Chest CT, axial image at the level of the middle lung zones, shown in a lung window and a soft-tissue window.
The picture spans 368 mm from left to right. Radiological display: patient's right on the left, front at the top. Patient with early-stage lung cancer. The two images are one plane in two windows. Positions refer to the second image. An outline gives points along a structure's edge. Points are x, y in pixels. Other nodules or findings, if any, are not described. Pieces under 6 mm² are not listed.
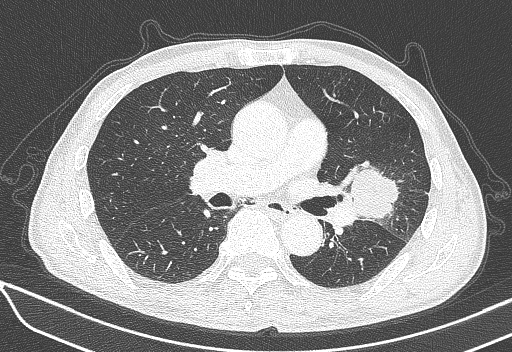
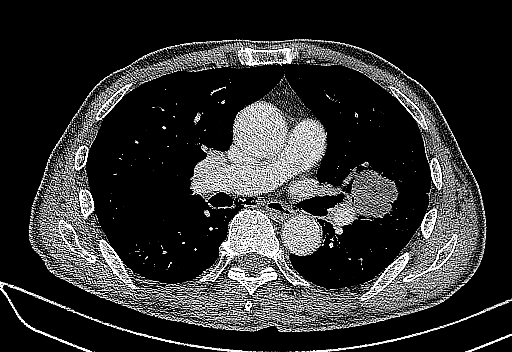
- Findings: This slice shows a solid mass in the mid left lung, about 38 by 36 mm.
- Appearance: It has a median attenuation of about 25 HU.
- Position: (371, 166) (375, 170) (380, 170) (384, 176) (393, 180) (397, 194) (391, 203) (389, 211) (385, 215) (367, 215) (359, 217) (354, 215) (351, 211) (354, 198) (352, 192) (353, 188) (350, 181) (355, 179) (358, 173) (362, 170).
- Impression: This is the known early-stage lung cancer.